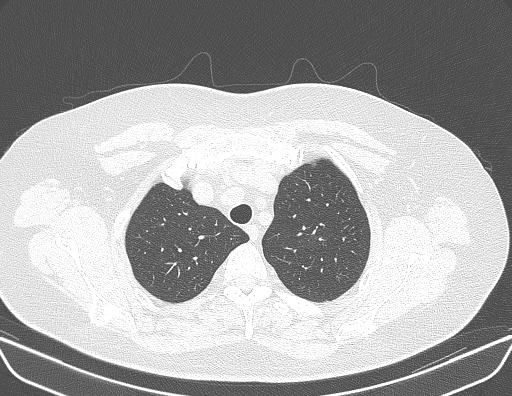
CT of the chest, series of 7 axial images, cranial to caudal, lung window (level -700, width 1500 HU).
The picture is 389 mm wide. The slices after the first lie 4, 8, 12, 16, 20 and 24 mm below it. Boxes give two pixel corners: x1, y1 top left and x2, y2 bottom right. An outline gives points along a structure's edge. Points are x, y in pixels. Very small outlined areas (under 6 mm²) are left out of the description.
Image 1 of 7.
This slice shows a nodule in the upper left lung, surrounded by aerated lung, about 10 by 6 mm. The tumor is larger on the slices below. Its outline runs through 317,233 320,236 316,240 314,239 311,241 309,238 311,236 313,237.
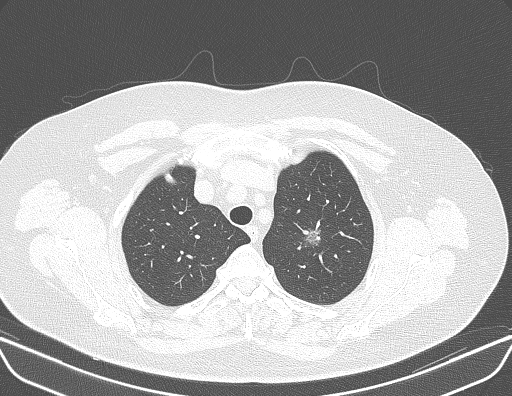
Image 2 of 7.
At this level it is about 20 x 15 mm. Its bounding box is x1=303 y1=228 x2=322 y2=246.
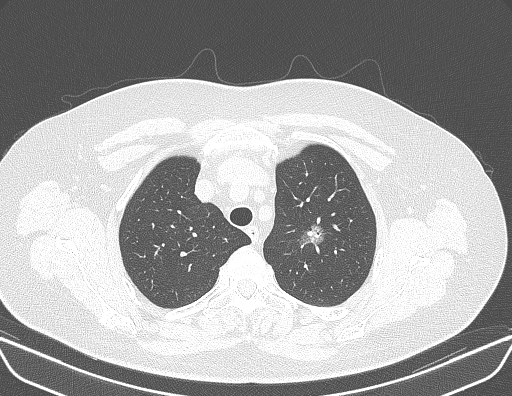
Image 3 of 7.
At this level it is about 24 by 19 mm. Location on the image: x1=299 y1=223 x2=327 y2=248.
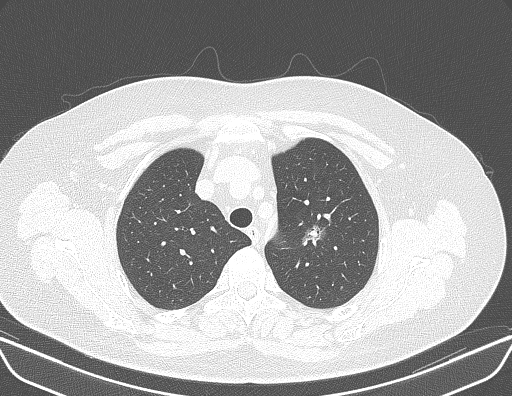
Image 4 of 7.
At this level it is about 22 by 20 mm. It lies within x1=301 y1=222 x2=327 y2=247.
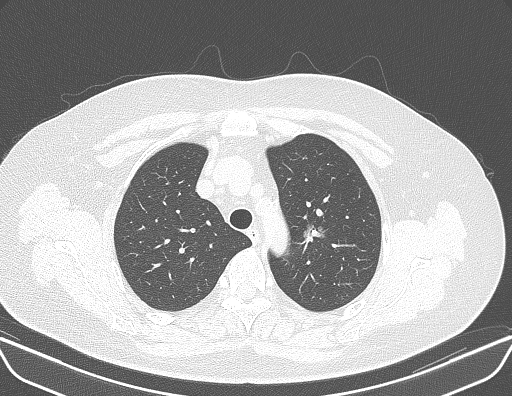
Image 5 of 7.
The nodule measures about 1.8 x 1.5 cm here. It lies within x1=303 y1=224 x2=324 y2=244.
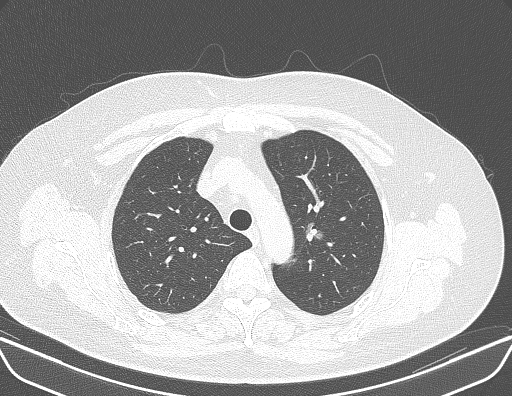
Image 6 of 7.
At this level it is about 17 x 16 mm. It lies within x1=304 y1=223 x2=323 y2=244.
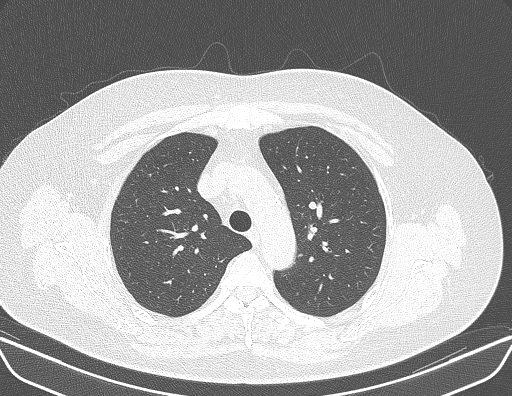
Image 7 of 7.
It measures about 11 by 5 mm on this slice. The tumor is larger on the slices above. Location on the image: x1=306 y1=226 x2=312 y2=240.
Summary: Nodule measuring 24 by 19 mm on its widest slice and 26 mm from top to bottom, volume about 4.3 mL. Primary lung cancer should be considered.